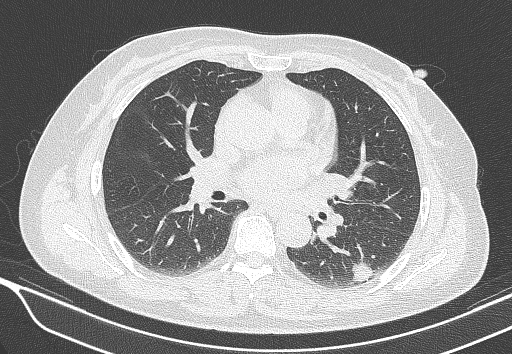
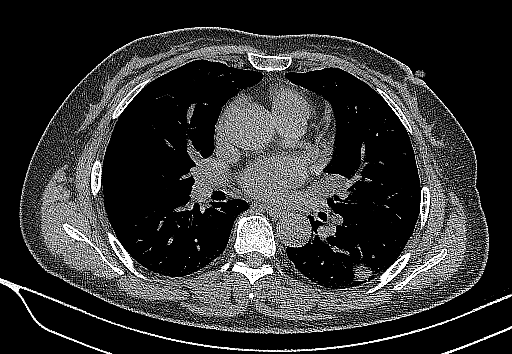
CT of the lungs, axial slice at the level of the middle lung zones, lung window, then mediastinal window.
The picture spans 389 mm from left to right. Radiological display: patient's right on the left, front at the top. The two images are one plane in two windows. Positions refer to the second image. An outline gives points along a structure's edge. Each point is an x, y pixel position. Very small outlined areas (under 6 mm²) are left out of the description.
Description: A solid nodule is seen within the mid left lung, posteriorly; it measures about 18 x 17 mm here. Its edge follows 357,263 359,264 364,263 370,266 372,270 371,279 360,283 353,279 355,275 352,271 352,267 353,265.
Summary: Suspicious for primary lung cancer.